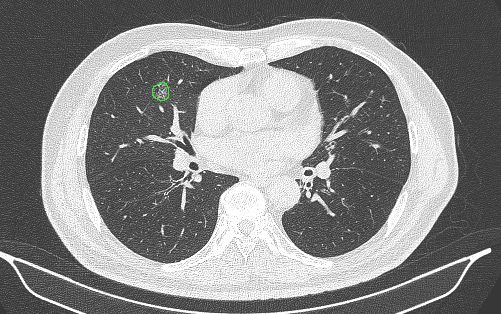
CT of the lungs, axial slice through the mid lungs, lung window (level -600, width 1500 HU).
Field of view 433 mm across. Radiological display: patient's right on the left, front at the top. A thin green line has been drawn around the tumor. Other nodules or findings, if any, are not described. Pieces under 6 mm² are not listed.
Pure ground-glass nodule in the mid right lung, surrounded by aerated lung, anteriorly, about 15 by 14 mm in this plane. Concerning for primary lung cancer.